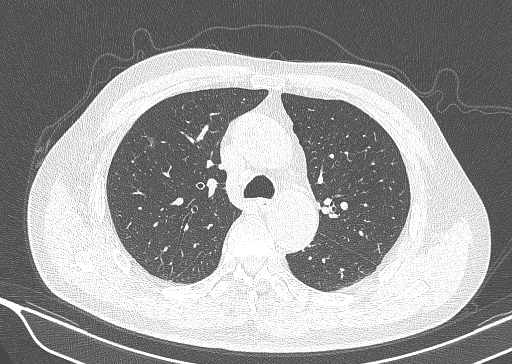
CT of the lungs, axial image, lung window (level -700, width 1500 HU).
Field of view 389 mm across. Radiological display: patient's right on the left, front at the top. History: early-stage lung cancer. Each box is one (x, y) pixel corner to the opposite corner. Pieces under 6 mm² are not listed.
There is a pure ground-glass nodule within the right lung, with aerated lung around it, anteriorly, measuring about 11 x 9 mm on this slice. It lies within (145, 135) to (156, 149). This is the known early-stage lung cancer.